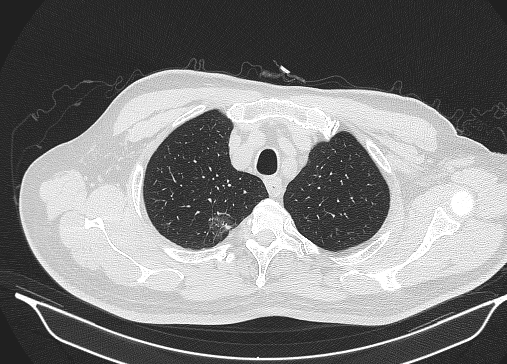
CT of the lungs, transverse slice, lung window settings.
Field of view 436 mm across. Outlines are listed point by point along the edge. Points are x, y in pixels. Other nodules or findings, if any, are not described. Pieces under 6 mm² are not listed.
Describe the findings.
A nodule is seen in the upper right lung, toward the back; it measures about 2.8 x 2.3 cm here. Suspicious for primary lung cancer.
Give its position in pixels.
Its edge follows 212,215 216,217 223,215 230,222 237,223 238,225 237,227 229,228 227,231 227,235 219,237 216,236 215,242 213,243 211,242 212,234 207,221 208,218.